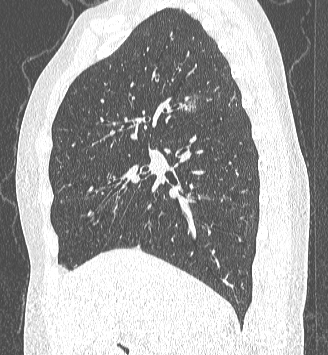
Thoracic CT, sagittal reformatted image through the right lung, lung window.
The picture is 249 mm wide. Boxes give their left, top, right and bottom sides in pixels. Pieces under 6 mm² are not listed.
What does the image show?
There is a nodule in the right lung, surrounded by aerated lung, toward the back, measuring about 20 by 16 mm on this plane. Primary lung cancer should be considered.
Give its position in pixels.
It lies within left=180, top=91, right=200, bottom=115.